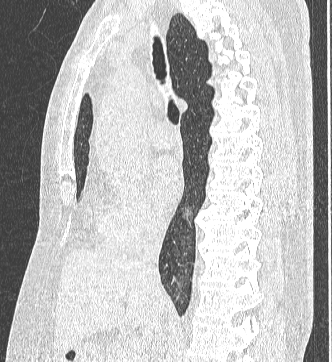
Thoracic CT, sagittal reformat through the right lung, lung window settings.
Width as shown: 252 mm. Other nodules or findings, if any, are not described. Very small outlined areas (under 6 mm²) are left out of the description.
{"findings": "There is a nodule in the lower right lung, measuring about 16 x 9 mm on this plane.", "impression": "Primary lung cancer should be considered."}